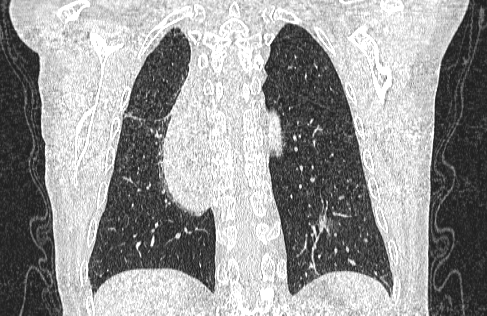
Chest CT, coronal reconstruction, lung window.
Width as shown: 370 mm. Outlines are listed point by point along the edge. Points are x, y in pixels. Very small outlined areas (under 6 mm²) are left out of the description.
On this image: There is a lesion within the lower left lung, with aerated lung around it, measuring about 13 by 13 mm on this plane. This plane passes near the tumor's edge. Its edge follows (325, 216) (327, 216) (331, 221) (330, 227) (328, 229) (318, 229) (318, 217).